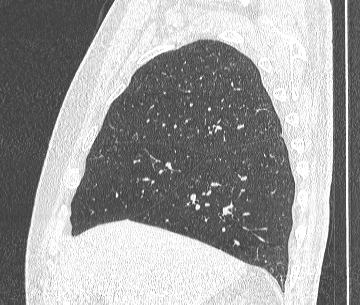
CT of the lungs, sagittal reconstruction of the right lung, lung window.
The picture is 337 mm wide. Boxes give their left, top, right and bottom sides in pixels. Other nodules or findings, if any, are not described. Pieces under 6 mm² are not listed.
There is a nodule within the upper right lung, with aerated lung around it, posteriorly, measuring about 12 x 8 mm on this plane. This plane passes near the tumor's edge. Location on the image: left=224, top=62, right=234, bottom=71.